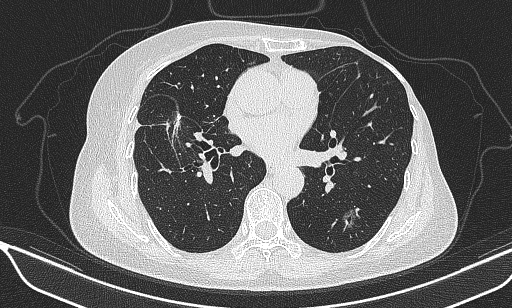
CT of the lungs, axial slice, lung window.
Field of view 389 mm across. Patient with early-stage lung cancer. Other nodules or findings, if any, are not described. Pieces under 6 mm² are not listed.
There is a nodule in the upper left lung, surrounded by aerated lung, posteriorly, measuring about 1.6 x 1.1 cm on this slice. In keeping with the known early-stage lung cancer.